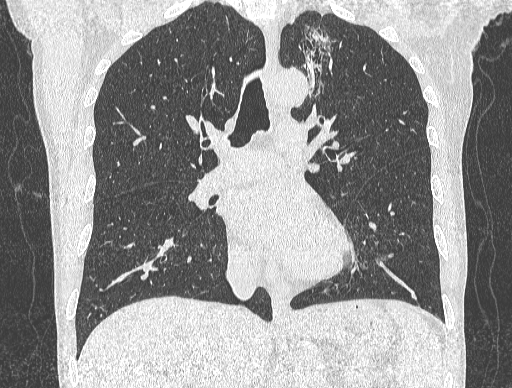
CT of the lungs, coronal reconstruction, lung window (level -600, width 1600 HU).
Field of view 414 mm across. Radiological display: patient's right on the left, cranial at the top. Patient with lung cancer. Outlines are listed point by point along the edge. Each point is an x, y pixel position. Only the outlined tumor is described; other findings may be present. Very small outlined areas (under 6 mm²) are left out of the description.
Findings: Mass in the upper left lung, about 59 x 27 mm in this plane. Its outline runs through (310, 23) (314, 23) (318, 26) (321, 37) (325, 33) (325, 37) (330, 41) (330, 46) (333, 50) (330, 55) (325, 56) (325, 71) (322, 74) (322, 91) (318, 94) (311, 91) (309, 87) (308, 80) (303, 71) (303, 63) (305, 58) (301, 56) (301, 38).
IMPRESSION: This is the known lung cancer.